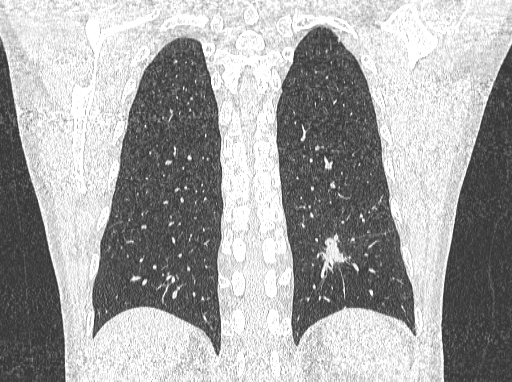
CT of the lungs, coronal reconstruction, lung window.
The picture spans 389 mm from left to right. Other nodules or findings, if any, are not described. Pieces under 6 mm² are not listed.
A solid nodule is seen in the lower left lung, surrounded by aerated lung; it measures about 24 by 23 mm here. Primary lung cancer should be considered.